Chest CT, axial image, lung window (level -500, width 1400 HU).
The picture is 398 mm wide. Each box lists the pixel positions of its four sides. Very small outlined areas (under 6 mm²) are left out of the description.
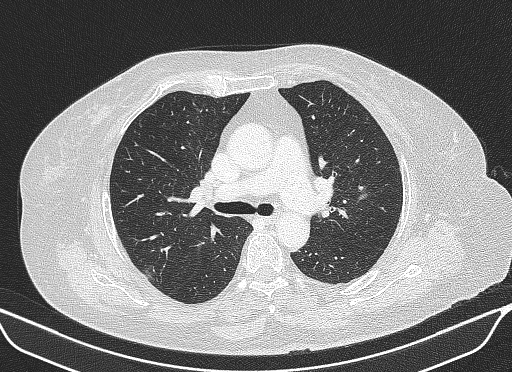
FINDINGS: Nodule in the left lung, surrounded by aerated lung, about 6 x 4 mm in this plane. The tumor is larger on the slices below. Its bounding box is left=359, top=193, right=364, bottom=197.